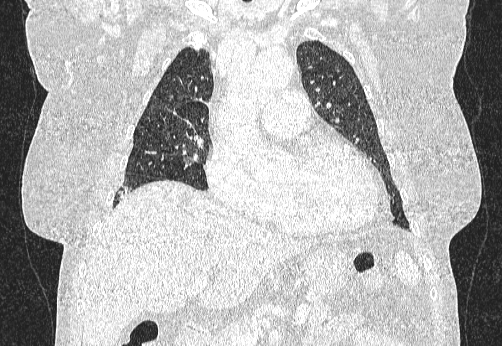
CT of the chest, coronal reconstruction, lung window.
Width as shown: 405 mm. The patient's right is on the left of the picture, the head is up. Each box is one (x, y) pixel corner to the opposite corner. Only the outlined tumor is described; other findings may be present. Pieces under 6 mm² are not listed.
This plane shows a nodule in the lower right lung, surrounded by aerated lung, about 14 by 9 mm. Only the margin of the tumor lies in this plane. Position: (184, 152) to (194, 168).